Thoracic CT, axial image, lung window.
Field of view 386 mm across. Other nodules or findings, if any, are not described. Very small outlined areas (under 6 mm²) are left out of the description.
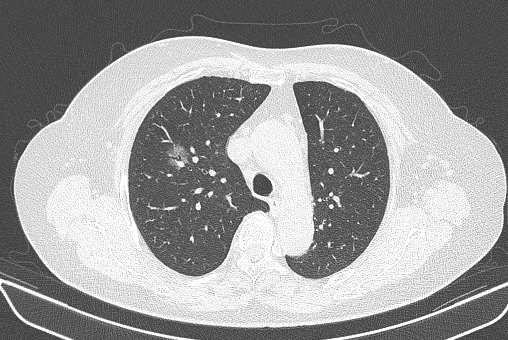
This slice shows a nodule within the upper right lung, with aerated lung around it, about 2.2 x 1.8 cm. Suspicious for primary lung cancer.